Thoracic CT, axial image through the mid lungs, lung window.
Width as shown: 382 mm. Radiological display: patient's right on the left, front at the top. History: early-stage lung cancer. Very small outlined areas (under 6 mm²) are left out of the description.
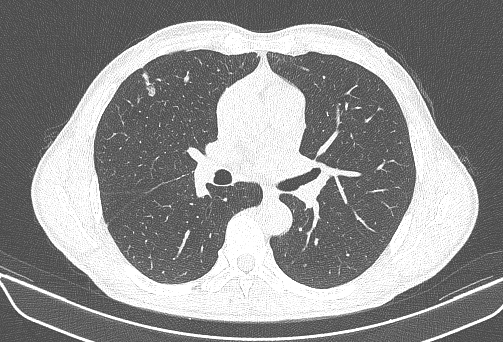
This slice shows a nodule within the mid right lung, with aerated lung around it, anteriorly, about 2.2 x 1.7 cm. In keeping with the known early-stage lung cancer.